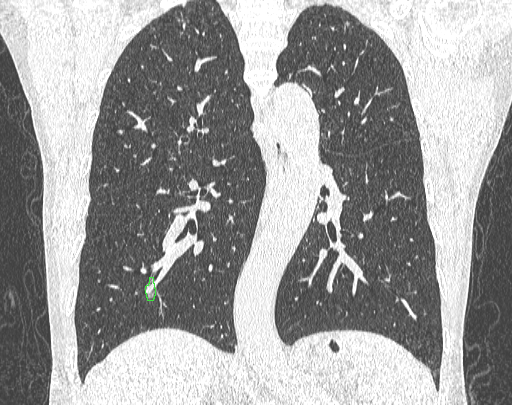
Thoracic CT, coronal reconstruction, lung window.
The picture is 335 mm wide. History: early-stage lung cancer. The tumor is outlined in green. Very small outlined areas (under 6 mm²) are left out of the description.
There is a nodule in the lower right lung, surrounded by aerated lung, measuring about 15 x 7 mm on this plane. This plane passes near the tumor's edge.